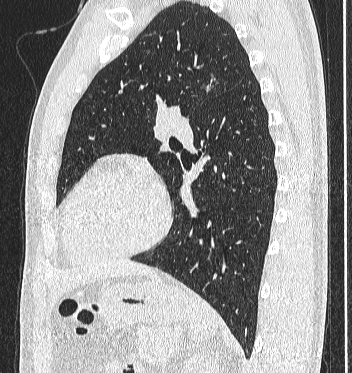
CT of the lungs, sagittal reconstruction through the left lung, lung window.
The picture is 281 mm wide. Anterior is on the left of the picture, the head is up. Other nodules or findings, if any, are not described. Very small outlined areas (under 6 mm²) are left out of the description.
Description: A nodule is seen in the upper left lung, surrounded by aerated lung; it measures about 2.1 x 1.7 cm here.
Conclusion: Suspicious for primary lung cancer.